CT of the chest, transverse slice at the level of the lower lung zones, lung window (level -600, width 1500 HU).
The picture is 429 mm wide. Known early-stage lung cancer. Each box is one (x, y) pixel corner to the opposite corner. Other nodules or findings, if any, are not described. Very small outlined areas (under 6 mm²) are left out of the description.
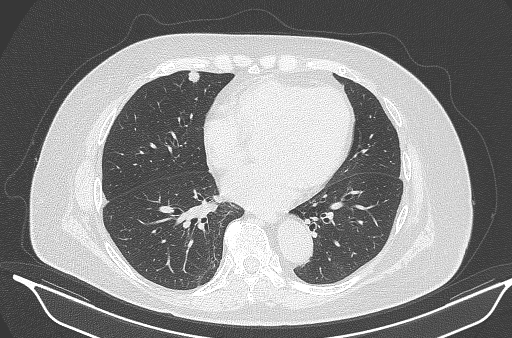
Findings: There is a solid nodule in the lower right lung, anteriorly, measuring about 12 x 11 mm on this slice. It lies within (188, 71) to (199, 83).
IMPRESSION: This is the known early-stage lung cancer.